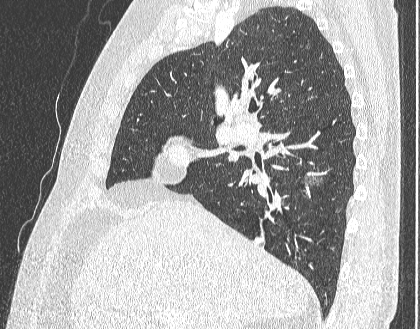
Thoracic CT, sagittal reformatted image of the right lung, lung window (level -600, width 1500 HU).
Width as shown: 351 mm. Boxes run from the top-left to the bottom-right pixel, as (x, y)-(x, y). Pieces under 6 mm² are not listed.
A nodule is seen in the right lung, surrounded by aerated lung, toward the back; it measures about 18 x 17 mm here. Its bounding box is (305, 171)-(324, 189). Concerning for primary lung cancer.